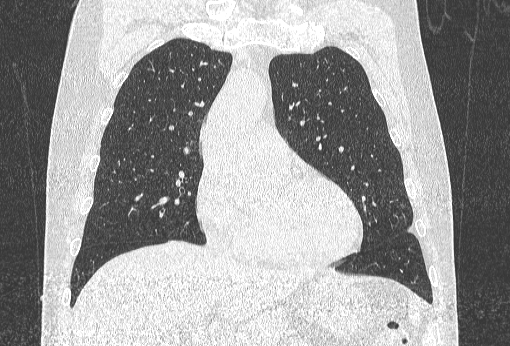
CT of the lungs, coronal reconstruction, lung window settings.
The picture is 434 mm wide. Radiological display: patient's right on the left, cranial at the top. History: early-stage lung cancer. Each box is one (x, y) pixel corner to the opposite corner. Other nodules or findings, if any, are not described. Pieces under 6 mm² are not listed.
Description: This plane shows a nodule in the upper right lung, about 1.3 x 1.1 cm. Location on the image: (207, 60) to (221, 71).
Summary: In keeping with the known early-stage lung cancer.